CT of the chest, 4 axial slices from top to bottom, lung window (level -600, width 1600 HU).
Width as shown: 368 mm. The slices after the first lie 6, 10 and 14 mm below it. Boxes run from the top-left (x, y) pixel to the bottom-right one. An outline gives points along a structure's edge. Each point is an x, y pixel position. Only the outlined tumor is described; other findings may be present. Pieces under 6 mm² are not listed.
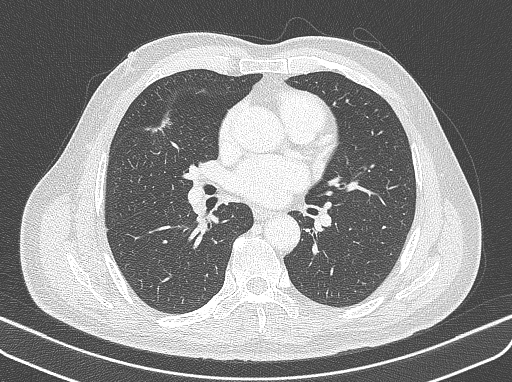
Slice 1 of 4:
The outlined tumor is cut in two separate parts on this slice. The tumor lies in the mid right lung, surrounded by aerated lung, toward the front. Part 1 measures about 1.9 x 1.1 cm. Part 2 measures about 4 x 4 mm. Part 1. Position: (147, 118) to (172, 133). Part 2. Position: (163, 113) to (166, 116).
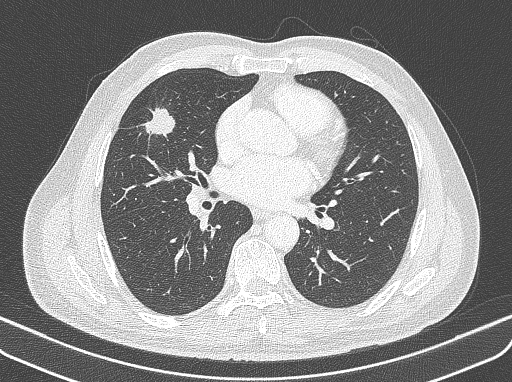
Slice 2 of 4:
This slice shows a solid nodule in the mid right lung, surrounded by aerated lung, toward the front, about 2.3 x 2.2 cm.
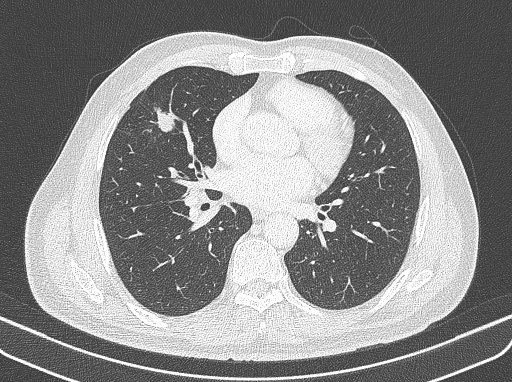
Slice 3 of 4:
Two separate areas of tumor are outlined on this slice. The tumor lies in the mid right lung, surrounded by aerated lung, toward the front. Part 1 measures about 21 x 16 mm. Part 2 measures about 6 by 4 mm. Part 1. It lies within (154, 108) to (173, 131). Part 2. Its bounding box is (148, 125) to (152, 132).
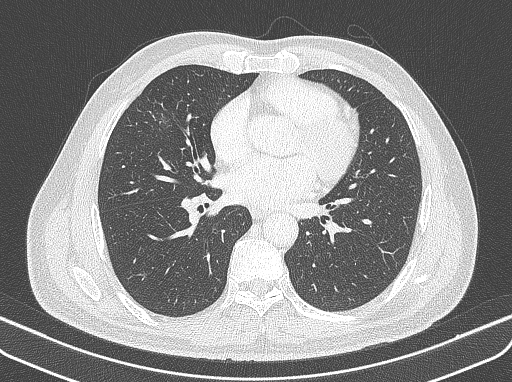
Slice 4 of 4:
This slice shows a nodule within the mid right lung, with aerated lung around it, anteriorly, about 12 by 6 mm. The tumor is larger on the slices above. Its outline runs through 159,115 162,115 163,117 166,118 166,123 168,124 168,128 165,128 165,125 162,124.
IMPRESSION: The solid nodule measures 23 by 22 mm at its widest and spans 16 mm craniocaudally. Primary lung cancer should be considered.